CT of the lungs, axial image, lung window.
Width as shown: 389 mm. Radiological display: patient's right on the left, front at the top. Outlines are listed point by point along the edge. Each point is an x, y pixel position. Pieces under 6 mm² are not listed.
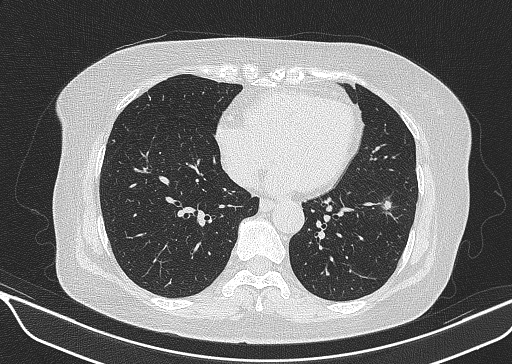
A solid nodule is seen within the lower left lung, with aerated lung around it; it measures about 10 by 8 mm here. Its edge follows (382, 200) (388, 200) (390, 202) (390, 207) (386, 211) (383, 209) (381, 205). Concerning for primary lung cancer.